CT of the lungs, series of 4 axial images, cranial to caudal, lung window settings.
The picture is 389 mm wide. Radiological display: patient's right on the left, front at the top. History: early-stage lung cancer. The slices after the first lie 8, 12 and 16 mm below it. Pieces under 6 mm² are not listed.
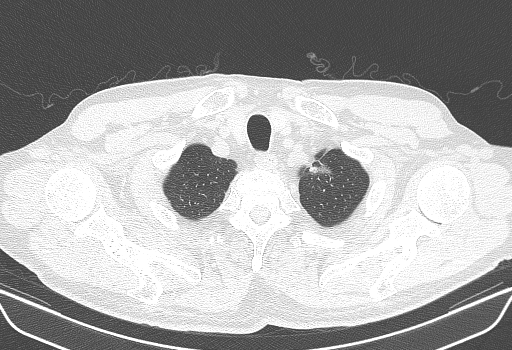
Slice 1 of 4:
Nodule within the upper left lung, with aerated lung around it, about 20 x 14 mm in this plane.
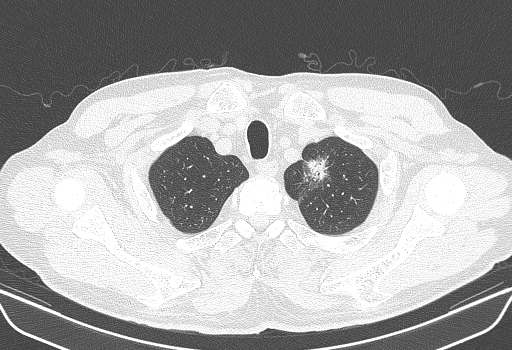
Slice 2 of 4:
At this level it is about 30 by 25 mm.
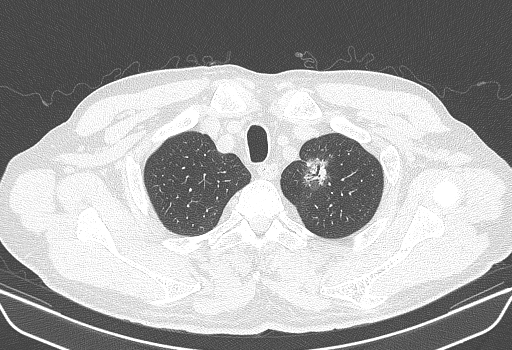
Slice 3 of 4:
The nodule measures about 2.6 x 2.4 cm here.
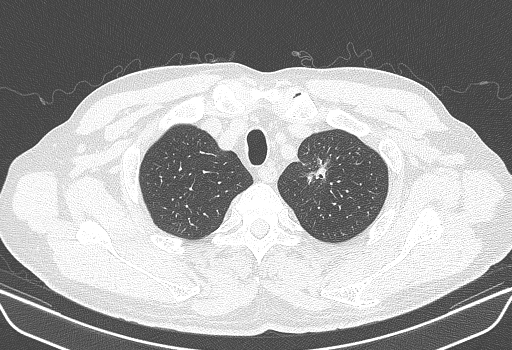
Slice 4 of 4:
At this level it is about 24 by 22 mm.
Impression: Nodule measuring 30 by 25 mm on its widest slice and 26 mm from top to bottom, volume about 7 mL. In keeping with the known early-stage lung cancer.